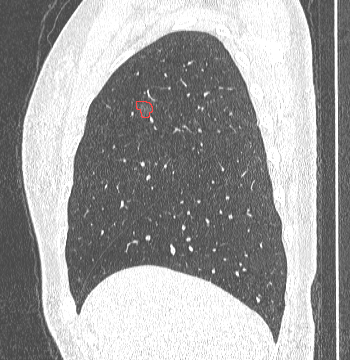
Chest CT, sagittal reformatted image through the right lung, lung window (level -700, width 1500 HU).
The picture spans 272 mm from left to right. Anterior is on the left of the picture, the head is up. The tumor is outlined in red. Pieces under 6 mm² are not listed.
Findings: This plane shows a nodule within the right lung, with aerated lung around it, about 1.4 x 1.0 cm.
Summary: Concerning for primary lung cancer.